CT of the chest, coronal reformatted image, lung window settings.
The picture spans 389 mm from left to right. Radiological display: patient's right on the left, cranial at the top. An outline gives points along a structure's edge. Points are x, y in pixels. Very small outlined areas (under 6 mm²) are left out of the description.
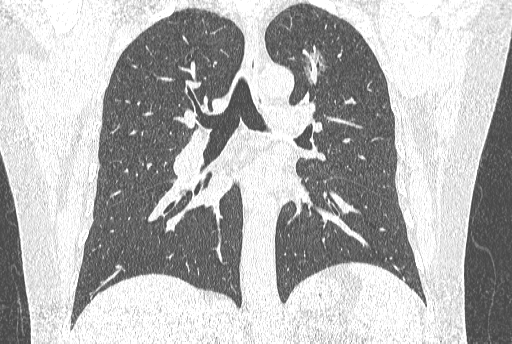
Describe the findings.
This plane shows a nodule within the upper left lung, with aerated lung around it, about 26 x 19 mm. Primary lung cancer should be considered.
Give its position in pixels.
Outline: 307,51 322,51 323,57 326,58 326,63 324,64 323,70 321,73 318,75 318,77 313,77 310,81 308,81 305,77 304,55 307,53.